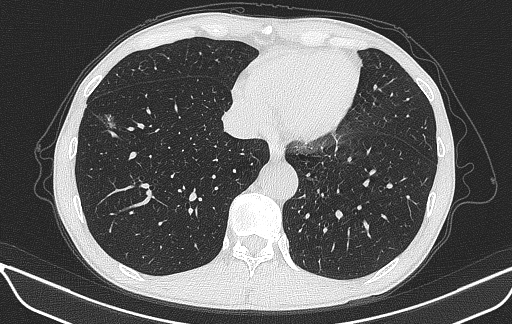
CT of the chest, axial image at the level of the lower lung zones, lung window (level -500, width 1400 HU).
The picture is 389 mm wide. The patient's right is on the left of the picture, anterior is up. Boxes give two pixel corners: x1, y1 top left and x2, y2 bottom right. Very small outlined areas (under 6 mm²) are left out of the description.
Description: A nodule is seen within the lower right lung, with aerated lung around it; it measures about 14 x 11 mm here. Position: x1=101 y1=114 x2=115 y2=129.
Conclusion: Concerning for primary lung cancer.